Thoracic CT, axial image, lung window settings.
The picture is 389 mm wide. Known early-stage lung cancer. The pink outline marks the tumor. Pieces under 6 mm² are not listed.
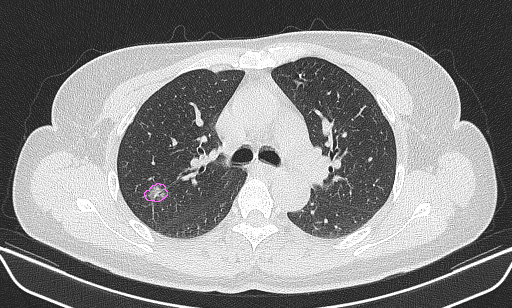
There is a nodule within the right lung, with aerated lung around it, toward the back, measuring about 17 by 13 mm on this slice. In keeping with the known early-stage lung cancer.